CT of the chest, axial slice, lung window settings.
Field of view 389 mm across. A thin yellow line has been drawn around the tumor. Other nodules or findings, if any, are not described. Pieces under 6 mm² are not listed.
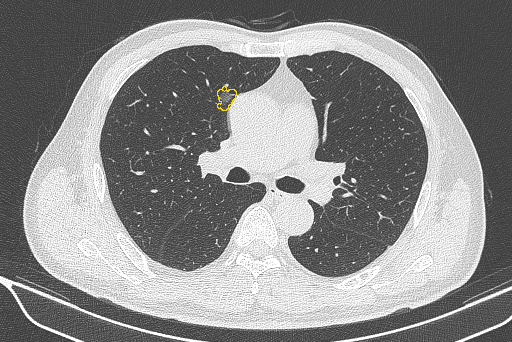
This slice shows a nodule within the mid right lung, anteriorly, about 1.8 x 1.3 cm. Primary lung cancer should be considered.